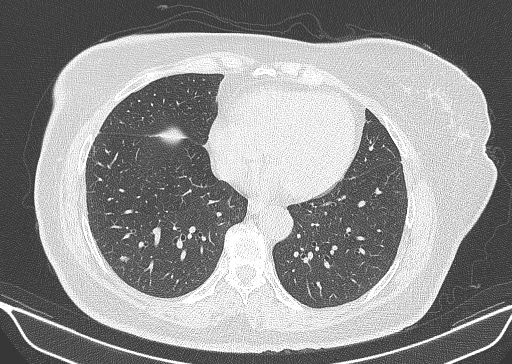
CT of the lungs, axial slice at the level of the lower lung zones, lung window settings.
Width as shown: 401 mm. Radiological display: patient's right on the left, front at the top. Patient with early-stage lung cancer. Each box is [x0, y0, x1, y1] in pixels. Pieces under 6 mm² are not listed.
Description: A nodule is seen within the lower right lung, with aerated lung around it, posteriorly; it measures about 10 by 6 mm here. Position: [118, 254, 129, 262].
Conclusion: In keeping with the known early-stage lung cancer.